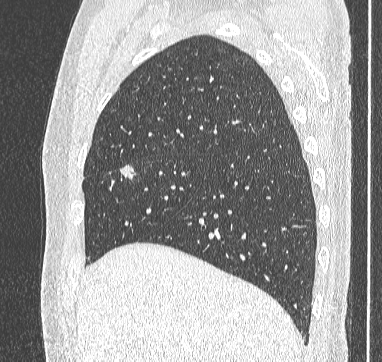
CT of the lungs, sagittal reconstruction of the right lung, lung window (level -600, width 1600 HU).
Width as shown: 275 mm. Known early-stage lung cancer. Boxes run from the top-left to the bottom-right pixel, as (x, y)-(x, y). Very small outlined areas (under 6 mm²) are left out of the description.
A nodule is seen within the mid right lung, with aerated lung around it, anteriorly; it measures about 12 by 11 mm here. Position: (120, 164)-(134, 178). This is the known early-stage lung cancer.